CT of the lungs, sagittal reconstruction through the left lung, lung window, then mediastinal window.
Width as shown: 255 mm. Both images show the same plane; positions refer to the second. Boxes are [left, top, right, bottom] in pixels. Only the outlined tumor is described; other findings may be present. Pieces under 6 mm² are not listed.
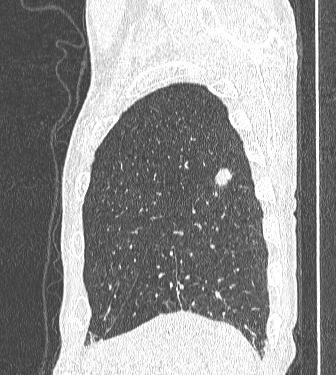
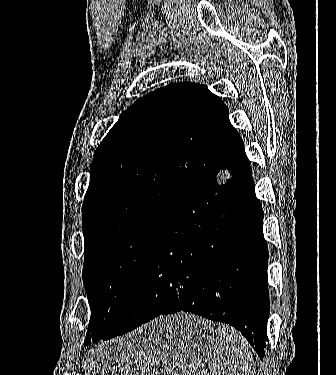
A solid nodule is seen in the mid left lung, surrounded by aerated lung, posteriorly; it measures about 18 x 13 mm here. Position: [215, 168, 230, 186]. Concerning for primary lung cancer.